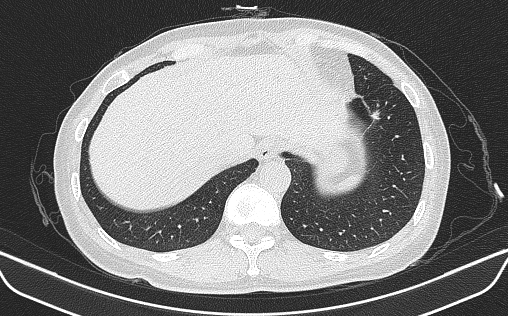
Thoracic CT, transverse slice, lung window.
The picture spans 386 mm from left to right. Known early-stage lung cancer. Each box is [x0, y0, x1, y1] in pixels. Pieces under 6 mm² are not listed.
There is a solid nodule within the lower left lung, with aerated lung around it, toward the front, measuring about 12 by 9 mm on this slice. It lies within [370, 107, 381, 121]. This is the known early-stage lung cancer.